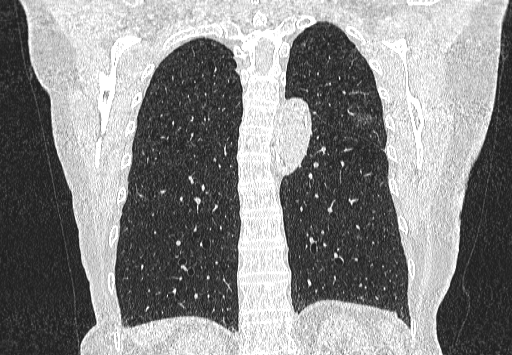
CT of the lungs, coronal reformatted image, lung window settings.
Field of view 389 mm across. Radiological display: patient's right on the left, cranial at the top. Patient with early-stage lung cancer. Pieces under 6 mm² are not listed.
- Findings: A nodule is seen in the left lung, surrounded by aerated lung; it measures about 15 x 10 mm here.
- Impression: In keeping with the known early-stage lung cancer.